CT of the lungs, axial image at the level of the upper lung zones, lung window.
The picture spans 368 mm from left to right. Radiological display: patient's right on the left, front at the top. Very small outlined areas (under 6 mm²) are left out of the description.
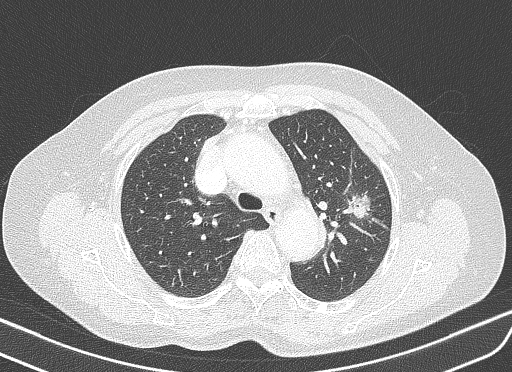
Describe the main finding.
A solid nodule is seen within the upper left lung, with aerated lung around it; it measures about 2.3 x 1.8 cm here. Suspicious for primary lung cancer.